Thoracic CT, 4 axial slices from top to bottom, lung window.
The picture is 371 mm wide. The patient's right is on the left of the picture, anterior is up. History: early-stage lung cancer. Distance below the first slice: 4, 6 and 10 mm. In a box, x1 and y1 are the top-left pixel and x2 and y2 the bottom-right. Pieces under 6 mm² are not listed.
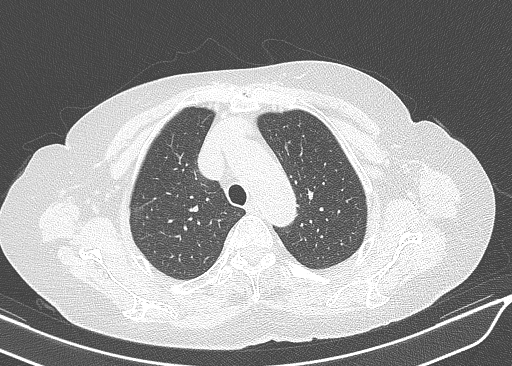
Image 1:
Ground-glass nodule in the upper right lung, about 14 x 9 mm in this plane. It lies within x1=132 y1=205 x2=144 y2=222.
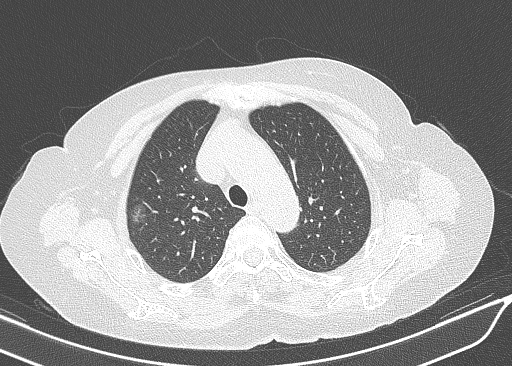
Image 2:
Pure ground-glass nodule within the upper right lung, with aerated lung around it, about 1.4 x 1.2 cm in this plane. Position: x1=133 y1=204 x2=147 y2=222.
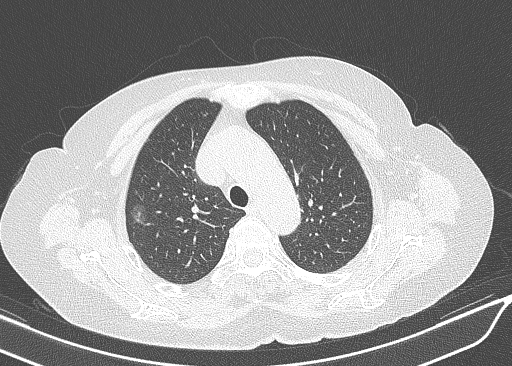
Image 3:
At this level it is about 1.4 x 1.2 cm. Position: x1=132 y1=206 x2=146 y2=223.
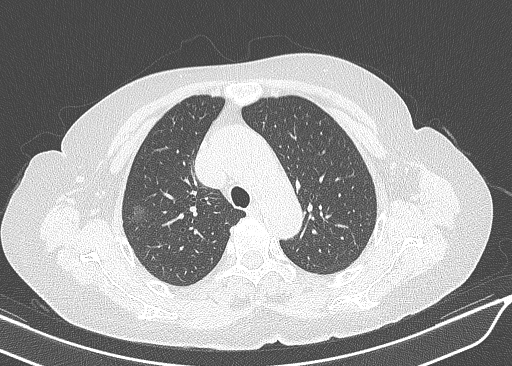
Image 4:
The pure ground-glass nodule measures about 12 by 11 mm here. It lies within x1=133 y1=205 x2=146 y2=219.
Summary: Pure ground-glass nodule measuring 1.4 x 1.2 cm on its widest slice and 15 mm from top to bottom, volume about 1.3 mL. In keeping with the known early-stage lung cancer.